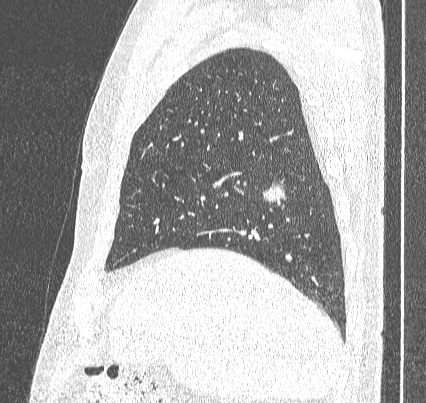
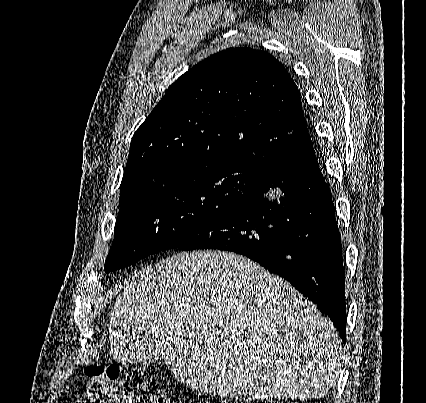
Chest CT, sagittal reconstruction of the right lung, lung window, then mediastinal window.
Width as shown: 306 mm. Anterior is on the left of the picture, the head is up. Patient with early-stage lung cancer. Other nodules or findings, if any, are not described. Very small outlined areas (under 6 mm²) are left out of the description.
A solid nodule is seen within the right lung, with aerated lung around it; it measures about 20 by 19 mm here. This is the known early-stage lung cancer.